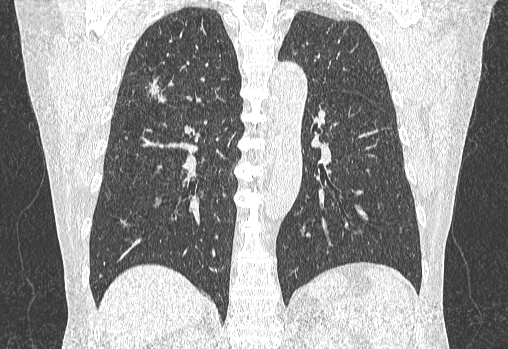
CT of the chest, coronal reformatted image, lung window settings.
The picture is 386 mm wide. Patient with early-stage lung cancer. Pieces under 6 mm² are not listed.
Description: There is a nodule in the upper right lung, surrounded by aerated lung, measuring about 24 by 18 mm on this plane.
Summary: This is the known early-stage lung cancer.